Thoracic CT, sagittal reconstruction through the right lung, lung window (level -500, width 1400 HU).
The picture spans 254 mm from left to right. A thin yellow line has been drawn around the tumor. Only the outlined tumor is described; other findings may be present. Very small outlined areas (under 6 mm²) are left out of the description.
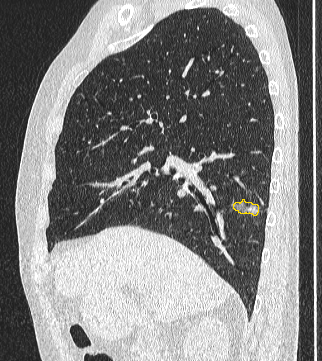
There is a nodule within the lower right lung, with aerated lung around it, posteriorly, measuring about 20 x 10 mm on this plane. This plane passes near the tumor's edge.